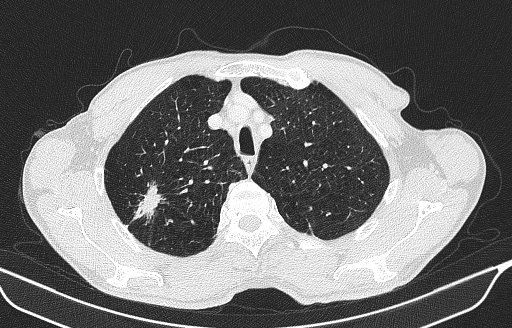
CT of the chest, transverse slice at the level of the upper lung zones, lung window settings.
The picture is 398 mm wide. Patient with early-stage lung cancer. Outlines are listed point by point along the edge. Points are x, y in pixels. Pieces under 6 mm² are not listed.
This slice shows a solid nodule in the upper right lung, surrounded by aerated lung, about 30 by 20 mm. Its edge follows 151,183 157,185 159,191 158,194 160,195 161,199 162,200 165,198 162,201 161,199 160,200 160,203 155,209 149,214 144,214 140,219 141,217 134,211 138,208 137,206 139,200 146,196 146,189. In keeping with the known early-stage lung cancer.